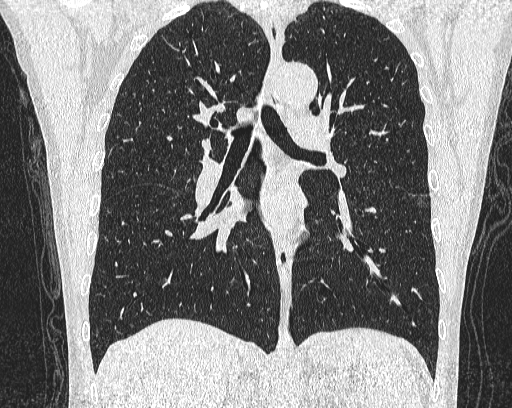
CT of the lungs, coronal reformatted image, lung window.
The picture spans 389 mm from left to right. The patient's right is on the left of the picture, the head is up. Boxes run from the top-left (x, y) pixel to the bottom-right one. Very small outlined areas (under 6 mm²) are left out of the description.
This plane shows a nodule within the mid left lung, with aerated lung around it, about 12 by 10 mm. Its bounding box is (413, 193) to (425, 204). Suspicious for primary lung cancer.